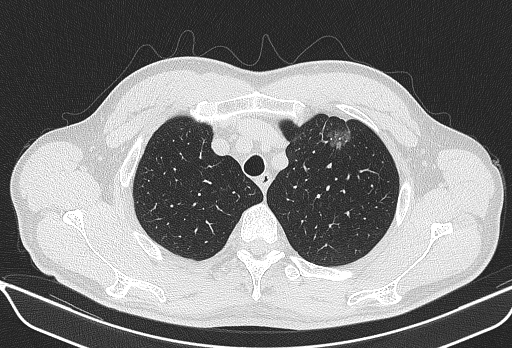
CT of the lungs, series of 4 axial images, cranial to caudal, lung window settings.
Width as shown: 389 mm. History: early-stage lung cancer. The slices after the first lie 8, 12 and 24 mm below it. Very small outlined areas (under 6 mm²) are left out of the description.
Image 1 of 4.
This slice shows a nodule within the upper left lung, with aerated lung around it, toward the front, about 21 by 18 mm.
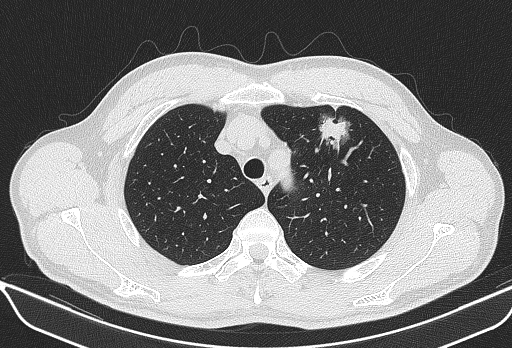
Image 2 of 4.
It measures about 29 x 25 mm on this slice.
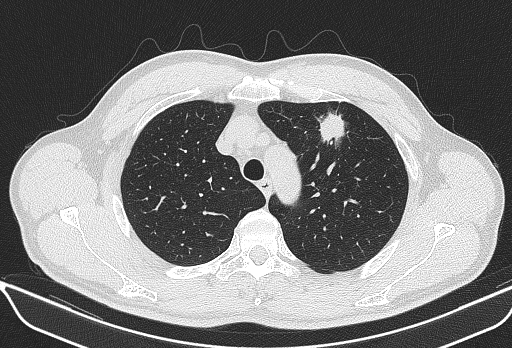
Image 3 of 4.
It measures about 28 x 24 mm on this slice.
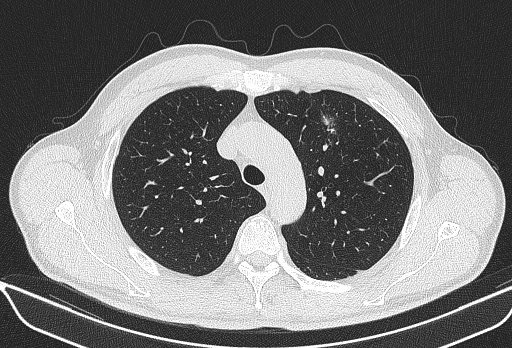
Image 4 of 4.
It measures about 27 by 15 mm on this slice.
IMPRESSION: The nodule measures 29 x 25 mm at its widest and spans 31 mm craniocaudally. This is the known early-stage lung cancer.